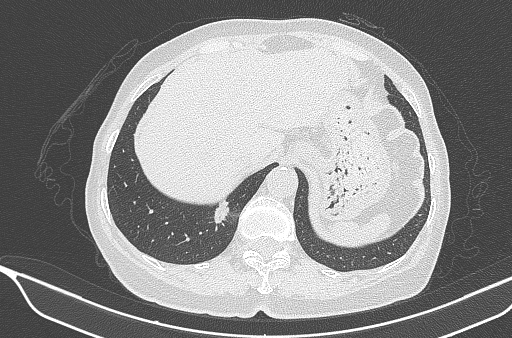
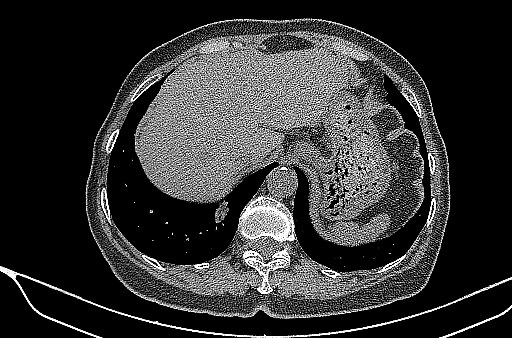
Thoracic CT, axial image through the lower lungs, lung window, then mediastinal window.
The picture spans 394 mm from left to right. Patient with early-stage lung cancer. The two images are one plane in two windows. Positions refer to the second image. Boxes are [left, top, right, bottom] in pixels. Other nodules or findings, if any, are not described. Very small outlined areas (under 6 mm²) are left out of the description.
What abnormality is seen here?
There is a solid nodule within the lower right lung, measuring about 19 by 11 mm on this slice. In keeping with the known early-stage lung cancer.
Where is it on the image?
Location on the image: [213, 201, 229, 224].